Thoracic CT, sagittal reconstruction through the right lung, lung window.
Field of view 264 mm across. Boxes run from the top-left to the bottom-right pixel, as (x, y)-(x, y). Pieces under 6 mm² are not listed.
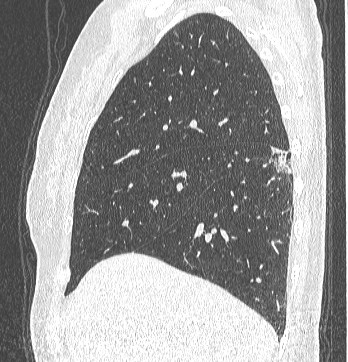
FINDINGS: A nodule is seen within the mid right lung, posteriorly; it measures about 22 by 16 mm here. Its bounding box is (271, 151)-(290, 174).
Summary: Suspicious for primary lung cancer.